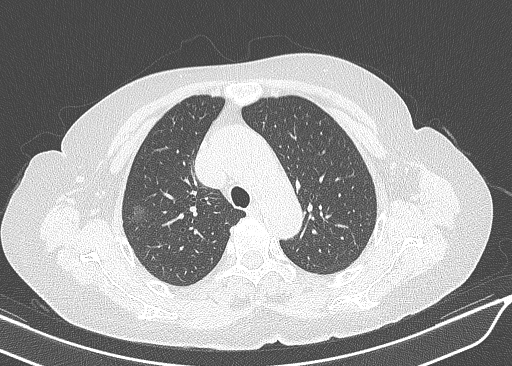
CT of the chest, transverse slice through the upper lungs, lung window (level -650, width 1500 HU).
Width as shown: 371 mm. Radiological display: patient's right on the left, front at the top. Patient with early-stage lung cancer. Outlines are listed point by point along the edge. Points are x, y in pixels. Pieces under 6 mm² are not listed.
A pure ground-glass nodule is seen within the upper right lung, with aerated lung around it; it measures about 12 by 11 mm here. Its edge follows (138, 205) (142, 206) (146, 212) (146, 216) (141, 219) (134, 219) (133, 218) (134, 209). This is the known early-stage lung cancer.